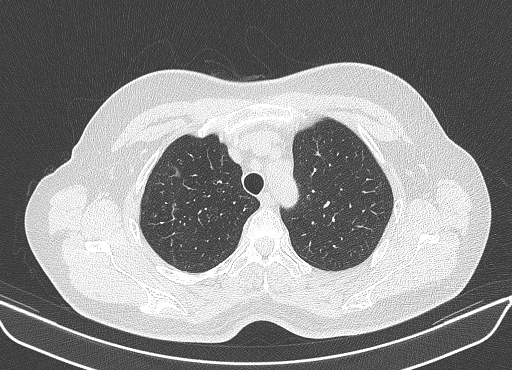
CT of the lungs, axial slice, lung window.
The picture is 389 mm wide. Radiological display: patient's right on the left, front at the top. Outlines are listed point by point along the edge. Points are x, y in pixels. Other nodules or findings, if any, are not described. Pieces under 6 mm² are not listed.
This slice shows a nodule within the upper right lung, with aerated lung around it, about 14 x 11 mm. Outline: 171,166 177,169 179,172 179,175 172,179 173,183 171,184 169,183 169,179 166,175 166,173 169,170 169,167. Concerning for primary lung cancer.